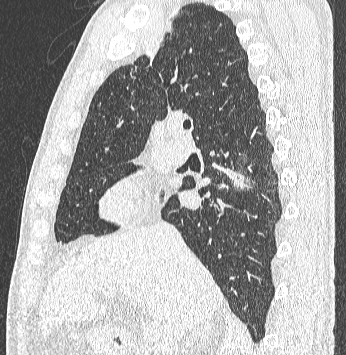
Chest CT, sagittal reformatted image through the right lung, lung window settings.
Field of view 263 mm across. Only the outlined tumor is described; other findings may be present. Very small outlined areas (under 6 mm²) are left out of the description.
Description: This plane shows a nodule in the mid right lung, toward the back, about 21 by 15 mm.
IMPRESSION: Suspicious for primary lung cancer.